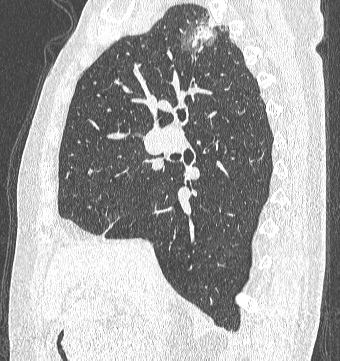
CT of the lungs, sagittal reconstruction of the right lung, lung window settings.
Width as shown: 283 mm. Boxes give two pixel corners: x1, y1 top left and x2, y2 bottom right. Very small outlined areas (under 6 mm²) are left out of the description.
FINDINGS: A mass is seen within the upper right lung, with aerated lung around it; it measures about 3.8 x 3.0 cm here. It lies within x1=182 y1=18 x2=218 y2=60.
Impression: Primary lung cancer should be considered.